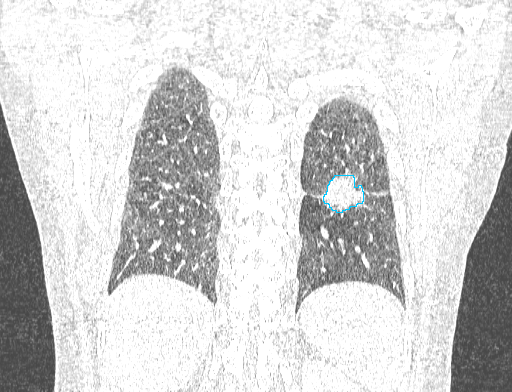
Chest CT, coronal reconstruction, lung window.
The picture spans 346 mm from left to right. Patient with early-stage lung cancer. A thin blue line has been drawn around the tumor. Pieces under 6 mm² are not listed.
- Findings: Solid lesion in the lower left lung, surrounded by aerated lung, about 27 x 24 mm in this plane.
- Impression: In keeping with the known early-stage lung cancer.